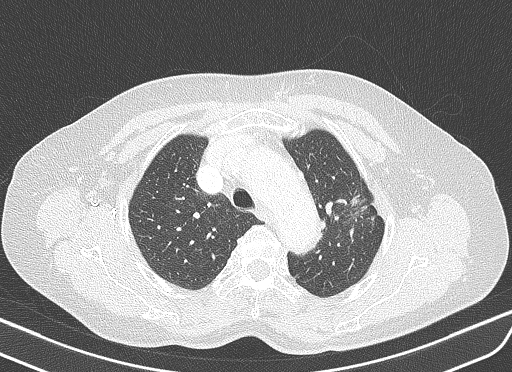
CT of the chest, transverse slice at the level of the upper lung zones, lung window settings.
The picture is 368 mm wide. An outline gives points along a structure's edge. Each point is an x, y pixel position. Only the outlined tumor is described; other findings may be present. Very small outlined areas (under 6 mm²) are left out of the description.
Nodule in the upper left lung, surrounded by aerated lung, about 1.6 x 1.4 cm in this plane. Outline: 355,197 362,197 362,201 366,203 366,206 363,207 365,208 365,211 362,211 361,212 362,215 360,216 356,215 359,214 357,211 354,211 354,208 358,209 359,208 357,205 351,202 346,203 346,200 353,199. Primary lung cancer should be considered.